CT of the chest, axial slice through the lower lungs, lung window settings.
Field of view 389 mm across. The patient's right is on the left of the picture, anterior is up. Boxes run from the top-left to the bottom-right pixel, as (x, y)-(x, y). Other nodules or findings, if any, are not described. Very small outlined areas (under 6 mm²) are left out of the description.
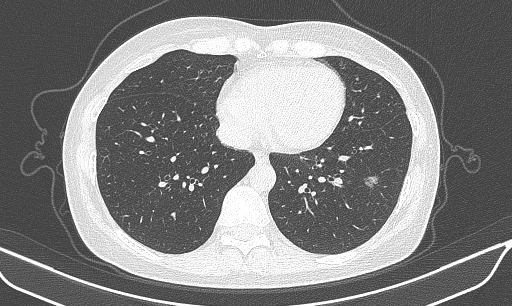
Nodule in the lower left lung, surrounded by aerated lung, about 12 by 10 mm in this plane. Location on the image: (364, 175)-(378, 187). Concerning for primary lung cancer.